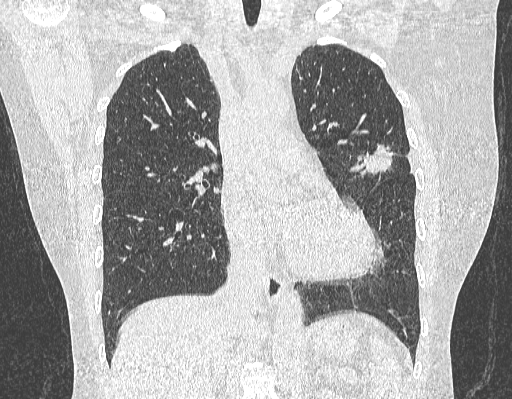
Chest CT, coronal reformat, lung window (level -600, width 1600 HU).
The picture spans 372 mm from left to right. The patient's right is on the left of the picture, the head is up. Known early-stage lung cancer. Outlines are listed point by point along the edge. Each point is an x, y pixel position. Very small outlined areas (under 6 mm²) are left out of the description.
- Findings: This plane shows a solid mass within the mid left lung, with aerated lung around it, about 3.2 x 2.1 cm.
- Position: Its outline runs through 377,145 388,145 389,149 393,153 391,160 391,167 389,170 376,172 375,174 369,174 367,170 366,171 354,170 353,165 358,163 358,157 368,156 372,151 375,150.
- Impression: In keeping with the known early-stage lung cancer.